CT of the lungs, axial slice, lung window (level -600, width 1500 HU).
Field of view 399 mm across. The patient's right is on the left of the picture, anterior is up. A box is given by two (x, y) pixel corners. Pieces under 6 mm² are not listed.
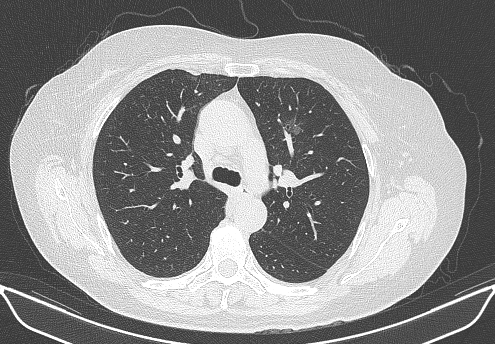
On this image: Nodule in the left lung, surrounded by aerated lung, anteriorly, about 1.7 x 1.2 cm in this plane. Location on the image: (284, 119)-(302, 137).
IMPRESSION: Concerning for primary lung cancer.